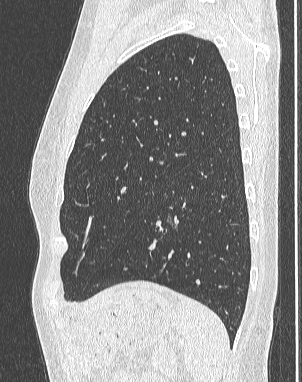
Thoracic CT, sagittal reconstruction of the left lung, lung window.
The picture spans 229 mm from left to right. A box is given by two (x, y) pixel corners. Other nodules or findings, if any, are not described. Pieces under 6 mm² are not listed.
Description: This plane shows a nodule in the lower left lung, surrounded by aerated lung, about 5 x 3 mm. This plane passes near the tumor's edge. Location on the image: (168, 218)-(171, 224).